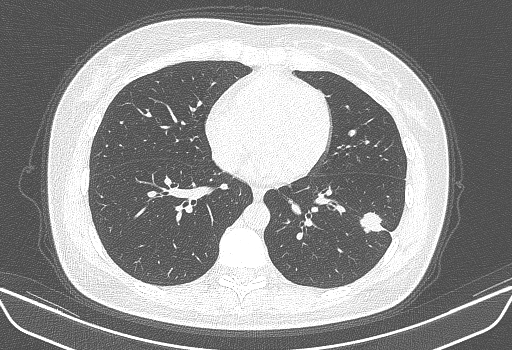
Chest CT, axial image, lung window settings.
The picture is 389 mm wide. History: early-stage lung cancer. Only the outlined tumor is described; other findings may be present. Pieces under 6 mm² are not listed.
Description: A solid nodule is seen in the left lung, surrounded by aerated lung, posteriorly; it measures about 21 x 18 mm here.
Conclusion: In keeping with the known early-stage lung cancer.